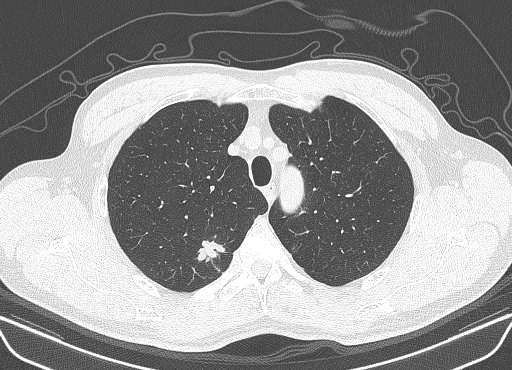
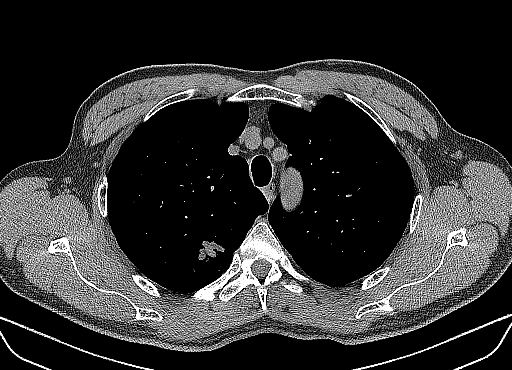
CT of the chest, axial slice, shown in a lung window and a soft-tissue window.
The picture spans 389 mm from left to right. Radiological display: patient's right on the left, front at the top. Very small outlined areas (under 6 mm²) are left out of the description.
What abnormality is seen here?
This slice shows a solid nodule within the upper right lung, toward the back, about 2.4 x 1.8 cm. Concerning for primary lung cancer.